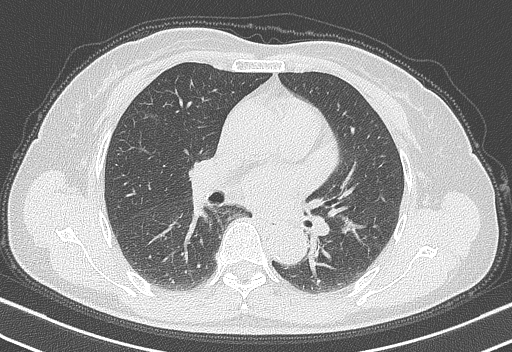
Chest CT, transverse slice, lung window.
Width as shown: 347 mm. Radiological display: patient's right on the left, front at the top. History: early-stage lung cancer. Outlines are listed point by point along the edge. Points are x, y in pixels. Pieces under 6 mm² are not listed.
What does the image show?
This slice shows a solid nodule within the mid left lung, with aerated lung around it, toward the back, about 11 x 10 mm. This is the known early-stage lung cancer.
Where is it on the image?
Outline: 348,219 353,221 353,223 356,225 356,231 352,233 343,233 341,229 346,226 346,220.